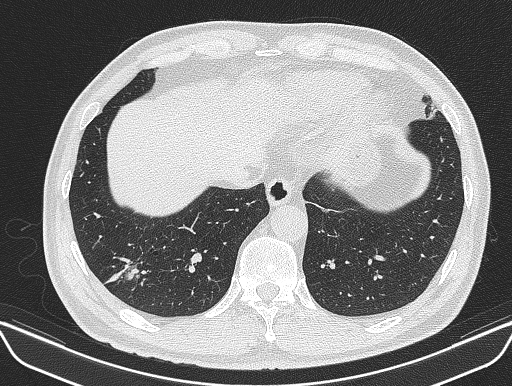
Thoracic CT, axial slice through the lower lungs, lung window.
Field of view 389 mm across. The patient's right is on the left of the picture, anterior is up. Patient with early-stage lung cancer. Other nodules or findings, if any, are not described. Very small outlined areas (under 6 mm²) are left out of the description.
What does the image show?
There is a lesion in the lower right lung, surrounded by aerated lung, toward the back, measuring about 20 by 17 mm on this slice. This slice lies near the lower end of the tumor.